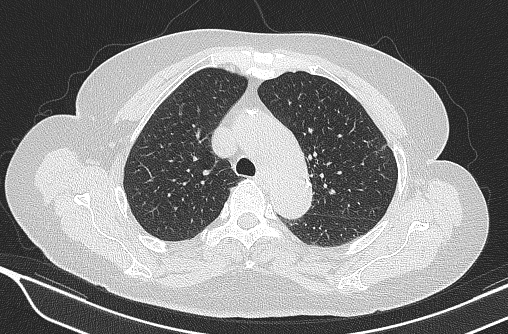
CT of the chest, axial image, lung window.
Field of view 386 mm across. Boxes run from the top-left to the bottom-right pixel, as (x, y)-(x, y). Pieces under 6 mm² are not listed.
Description: Nodule in the upper left lung, about 4 x 4 mm in this plane. This slice lies near the upper end of the tumor. It lies within (382, 145)-(386, 149).